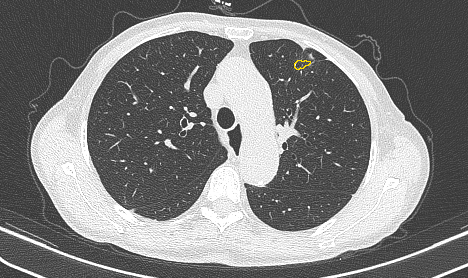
CT of the lungs, axial image, lung window (level -600, width 1500 HU).
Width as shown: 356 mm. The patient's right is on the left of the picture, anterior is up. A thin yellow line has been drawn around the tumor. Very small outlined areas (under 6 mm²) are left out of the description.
- Findings: This slice shows a nodule in the left lung, surrounded by aerated lung, anteriorly, about 12 x 6 mm. This slice lies near the upper end of the tumor.